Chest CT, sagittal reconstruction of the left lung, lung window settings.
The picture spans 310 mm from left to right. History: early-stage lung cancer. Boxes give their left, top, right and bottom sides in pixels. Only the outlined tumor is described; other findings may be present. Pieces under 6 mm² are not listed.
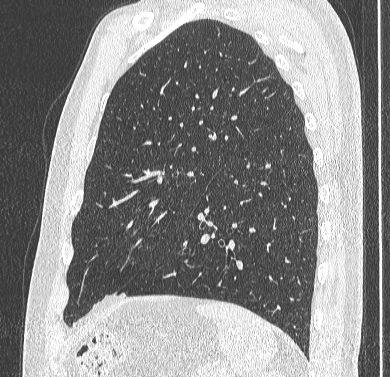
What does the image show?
Two separate areas of tumor are outlined on this plane. The tumor lies within the mid left lung, with aerated lung around it. Part 1 measures about 14 by 8 mm. Part 2 measures about 9 x 6 mm. This is the known early-stage lung cancer.
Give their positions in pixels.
Part 1. Location on the image: left=147, top=172, right=163, bottom=180. Part 2. It lies within left=143, top=181, right=153, bottom=186.